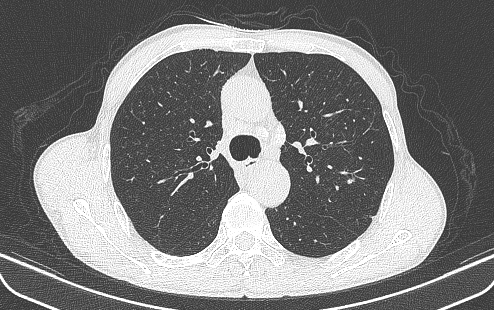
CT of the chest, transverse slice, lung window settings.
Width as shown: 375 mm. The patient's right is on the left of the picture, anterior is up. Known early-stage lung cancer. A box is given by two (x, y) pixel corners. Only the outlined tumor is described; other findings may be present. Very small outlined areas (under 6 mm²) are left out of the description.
A lesion is seen in the left lung, surrounded by aerated lung; it measures about 1.3 x 1.1 cm here. This slice lies near the lower end of the tumor. Position: (346, 174)-(361, 186).